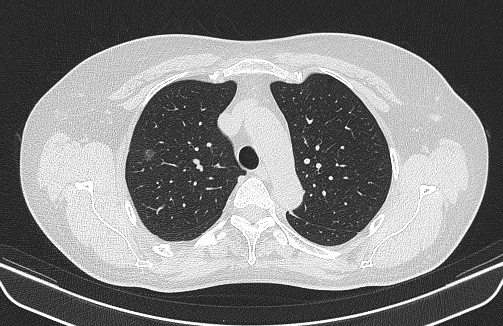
Thoracic CT, axial image through the upper lungs, lung window.
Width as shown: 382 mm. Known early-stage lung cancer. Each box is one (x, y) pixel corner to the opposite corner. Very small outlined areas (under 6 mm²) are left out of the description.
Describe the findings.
This slice shows a nodule in the upper right lung, surrounded by aerated lung, about 12 x 9 mm. This slice lies near the upper end of the tumor.
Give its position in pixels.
It lies within (142, 149) to (156, 160).